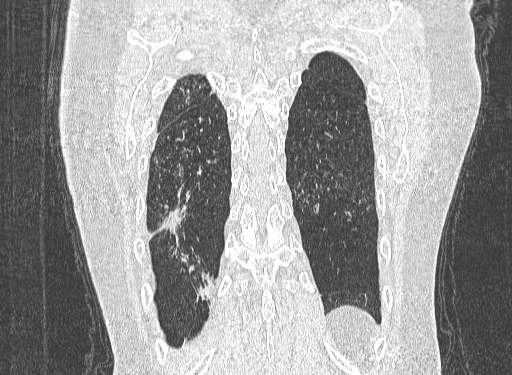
Thoracic CT, coronal reformatted image, lung window.
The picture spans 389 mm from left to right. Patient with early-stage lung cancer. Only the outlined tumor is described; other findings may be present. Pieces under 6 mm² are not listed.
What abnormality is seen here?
This plane shows a nodule within the lower right lung, with aerated lung around it, about 2.6 x 1.7 cm. In keeping with the known early-stage lung cancer.